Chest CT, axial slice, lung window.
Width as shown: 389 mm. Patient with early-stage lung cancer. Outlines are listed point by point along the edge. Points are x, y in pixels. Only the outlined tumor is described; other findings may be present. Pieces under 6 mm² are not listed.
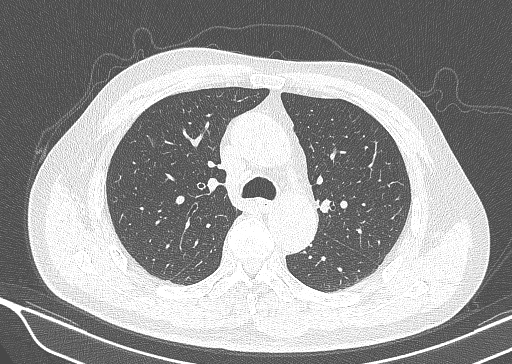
Findings: Nodule within the right lung, with aerated lung around it, toward the front, about 9 by 7 mm in this plane. Outline: 147,138 154,140 153,147 149,148 150,143 148,142.
IMPRESSION: This is the known early-stage lung cancer.